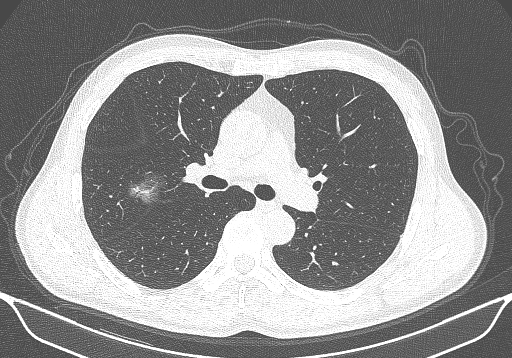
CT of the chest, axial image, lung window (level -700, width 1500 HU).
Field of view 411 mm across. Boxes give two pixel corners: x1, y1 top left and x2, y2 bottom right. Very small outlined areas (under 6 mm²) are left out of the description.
- Findings: There is a mass within the mid right lung, with aerated lung around it, measuring about 32 x 23 mm on this slice.
- Position: It lies within x1=129 y1=172 x2=163 y2=203.
- Impression: Suspicious for primary lung cancer.